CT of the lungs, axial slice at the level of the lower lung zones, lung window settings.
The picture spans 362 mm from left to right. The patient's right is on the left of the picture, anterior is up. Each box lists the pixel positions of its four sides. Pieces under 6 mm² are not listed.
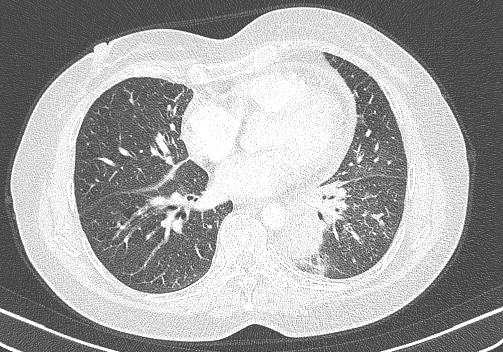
On this image: A solid mass is seen within the lower left lung, posteriorly; it measures about 3.8 x 3.3 cm here. It lies within left=277, top=208, right=320, bottom=258.
IMPRESSION: Primary lung cancer should be considered.